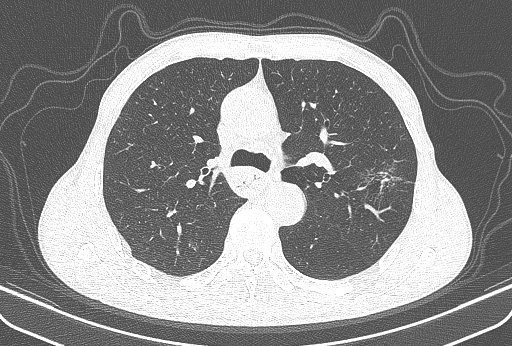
Chest CT, transverse slice, lung window settings.
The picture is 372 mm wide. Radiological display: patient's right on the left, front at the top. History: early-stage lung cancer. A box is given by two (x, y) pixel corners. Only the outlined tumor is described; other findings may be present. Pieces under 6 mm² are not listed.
Nodule in the left lung, surrounded by aerated lung, about 28 x 19 mm in this plane. Its bounding box is (361, 165)-(398, 190). This is the known early-stage lung cancer.